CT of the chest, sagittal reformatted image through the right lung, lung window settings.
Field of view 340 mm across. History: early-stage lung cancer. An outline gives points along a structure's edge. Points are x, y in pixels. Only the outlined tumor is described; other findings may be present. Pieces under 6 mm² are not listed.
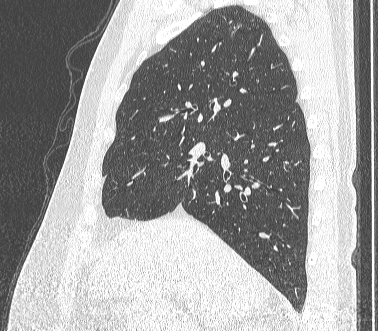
Findings: Ground-glass nodule in the upper right lung, surrounded by aerated lung, about 17 x 12 mm in this plane. Its edge follows (236, 20) (241, 22) (243, 26) (239, 30) (237, 29) (236, 30) (233, 37) (230, 36) (227, 28) (230, 26) (231, 22) (233, 23).
IMPRESSION: This is the known early-stage lung cancer.